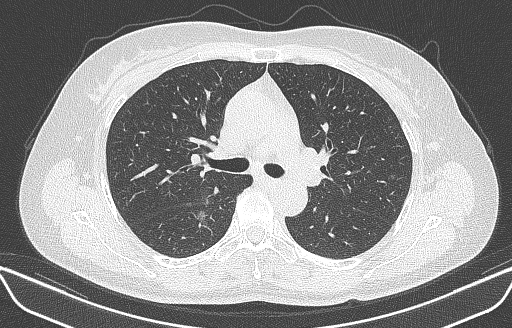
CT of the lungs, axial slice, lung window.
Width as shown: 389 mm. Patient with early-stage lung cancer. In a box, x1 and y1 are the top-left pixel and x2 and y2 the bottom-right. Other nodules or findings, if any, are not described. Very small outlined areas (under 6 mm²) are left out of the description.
Findings: This slice shows a nodule in the right lung, surrounded by aerated lung, toward the back, about 14 x 10 mm. It lies within x1=196 y1=210 x2=208 y2=226.
Impression: In keeping with the known early-stage lung cancer.